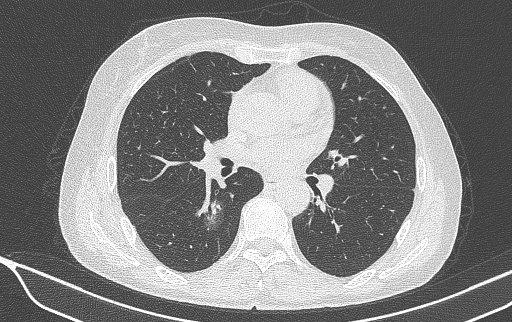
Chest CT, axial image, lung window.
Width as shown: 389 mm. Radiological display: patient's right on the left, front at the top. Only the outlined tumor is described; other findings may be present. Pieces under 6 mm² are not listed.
- Findings: This slice shows a nodule within the mid right lung, toward the back, about 2.4 x 2.3 cm.
- Impression: Primary lung cancer should be considered.